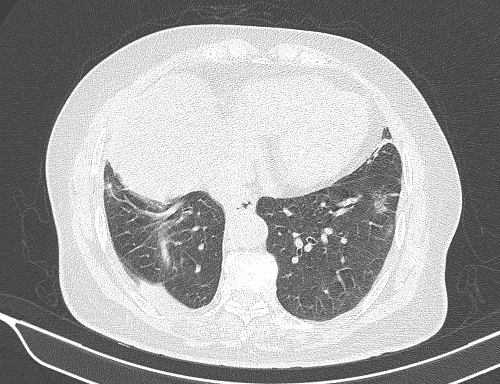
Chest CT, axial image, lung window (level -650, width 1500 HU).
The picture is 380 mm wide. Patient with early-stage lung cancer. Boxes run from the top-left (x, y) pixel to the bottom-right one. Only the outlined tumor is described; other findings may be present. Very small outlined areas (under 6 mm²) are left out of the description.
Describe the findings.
This slice shows a nodule within the lower left lung, with aerated lung around it, about 11 by 8 mm. This slice lies near the upper end of the tumor.
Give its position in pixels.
Position: (380, 197) to (386, 210).